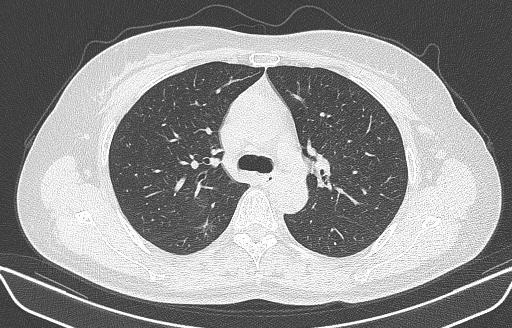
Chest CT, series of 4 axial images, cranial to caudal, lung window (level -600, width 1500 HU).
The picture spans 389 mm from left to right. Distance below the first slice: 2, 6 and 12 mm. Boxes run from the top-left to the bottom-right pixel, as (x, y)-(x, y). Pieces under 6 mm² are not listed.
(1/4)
There is a nodule in the right lung, toward the back, measuring about 13 x 10 mm on this slice. Position: (200, 217)-(214, 230).
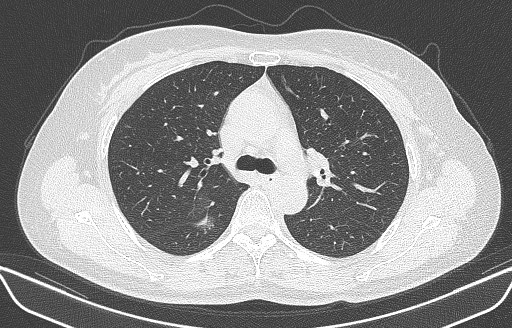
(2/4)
It measures about 16 x 13 mm on this slice.
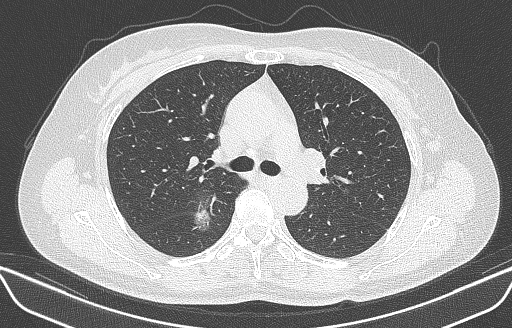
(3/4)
There is a nodule in the right lung, surrounded by aerated lung, posteriorly, measuring about 1.8 x 1.5 cm on this slice.
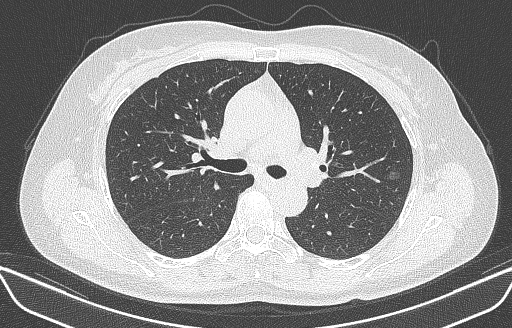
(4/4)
At this level it is about 9 by 6 mm. This slice lies near the lower end of the tumor. Location on the image: (199, 215)-(207, 225).
Summary: The nodule measures 18 by 15 mm at its widest and spans 13 mm craniocaudally. Suspicious for primary lung cancer.